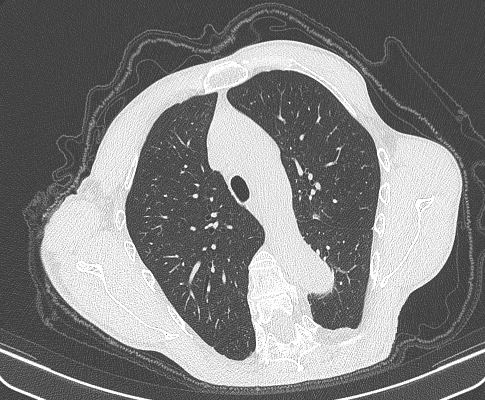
CT of the chest, axial image, lung window.
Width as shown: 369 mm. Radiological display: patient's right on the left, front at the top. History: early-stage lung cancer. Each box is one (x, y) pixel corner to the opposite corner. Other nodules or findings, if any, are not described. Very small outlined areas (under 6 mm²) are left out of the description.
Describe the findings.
A nodule is seen within the upper left lung, with aerated lung around it; it measures about 8 by 5 mm here. The tumor is larger on the slices above.
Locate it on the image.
Its bounding box is (312, 214) to (322, 219).